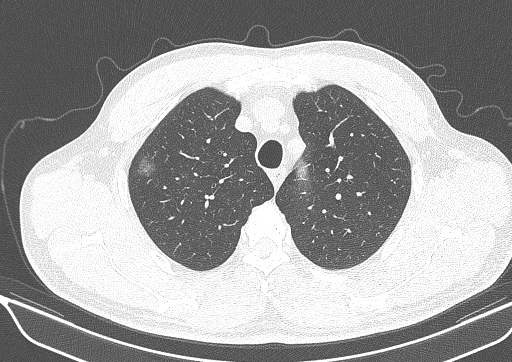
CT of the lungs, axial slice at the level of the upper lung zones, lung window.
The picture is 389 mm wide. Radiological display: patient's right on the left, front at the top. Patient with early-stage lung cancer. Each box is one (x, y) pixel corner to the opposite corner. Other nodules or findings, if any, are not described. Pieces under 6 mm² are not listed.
Description: There is a pure ground-glass nodule within the upper right lung, with aerated lung around it, measuring about 16 x 14 mm on this slice. Its bounding box is (139, 156) to (156, 175).
IMPRESSION: In keeping with the known early-stage lung cancer.